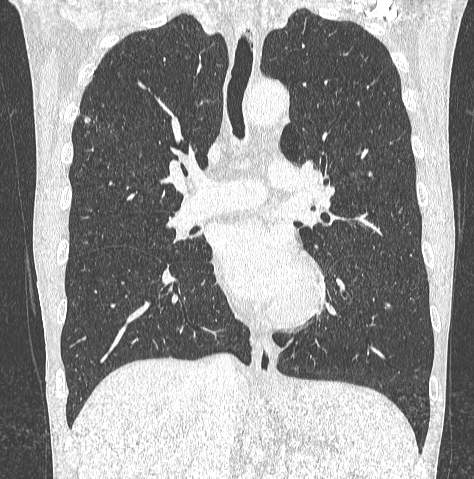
CT of the lungs, coronal reformat, lung window settings.
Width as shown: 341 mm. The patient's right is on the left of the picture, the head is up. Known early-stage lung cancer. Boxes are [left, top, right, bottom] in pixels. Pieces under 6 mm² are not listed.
Findings: A nodule is seen within the upper right lung, with aerated lung around it; it measures about 7 x 5 mm here. This plane passes near the tumor's edge. Position: [85, 115, 90, 123].